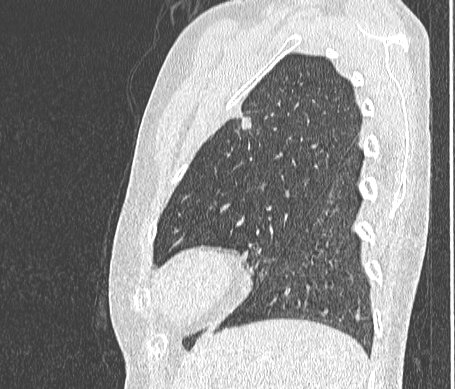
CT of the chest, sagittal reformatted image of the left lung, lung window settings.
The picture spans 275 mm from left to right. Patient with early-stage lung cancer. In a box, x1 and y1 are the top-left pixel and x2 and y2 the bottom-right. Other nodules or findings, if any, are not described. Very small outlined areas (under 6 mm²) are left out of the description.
Nodule within the left lung, with aerated lung around it, about 9 by 8 mm in this plane. This plane passes near the tumor's edge. Location on the image: x1=239 y1=118 x2=251 y2=128.